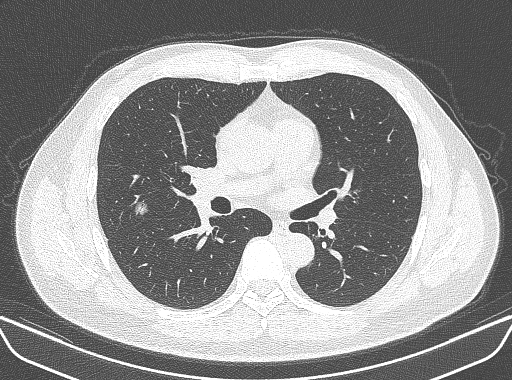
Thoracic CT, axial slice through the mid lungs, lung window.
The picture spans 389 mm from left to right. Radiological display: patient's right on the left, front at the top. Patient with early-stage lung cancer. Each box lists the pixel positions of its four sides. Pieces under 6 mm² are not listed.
Findings: There is a nodule in the mid right lung, surrounded by aerated lung, measuring about 1.2 x 1.1 cm on this slice. It lies within left=135, top=201, right=148, bottom=215.
Conclusion: This is the known early-stage lung cancer.